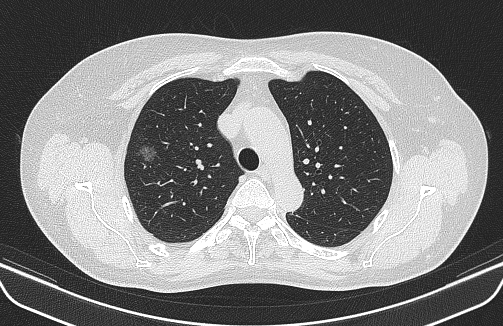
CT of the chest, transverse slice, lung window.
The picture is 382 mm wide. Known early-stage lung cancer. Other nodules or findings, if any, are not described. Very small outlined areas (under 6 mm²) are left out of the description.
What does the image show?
This slice shows a nodule within the upper right lung, with aerated lung around it, about 18 x 15 mm. This is the known early-stage lung cancer.